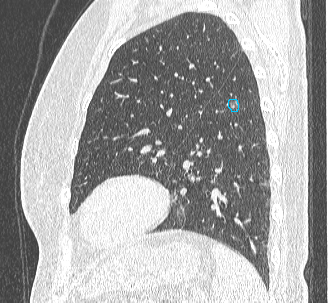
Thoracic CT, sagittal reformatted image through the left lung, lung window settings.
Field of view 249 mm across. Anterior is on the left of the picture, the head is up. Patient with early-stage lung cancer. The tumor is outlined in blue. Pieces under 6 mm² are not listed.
Findings: A nodule is seen within the mid left lung, with aerated lung around it, toward the back; it measures about 10 x 7 mm here. Only the margin of the tumor lies in this plane.